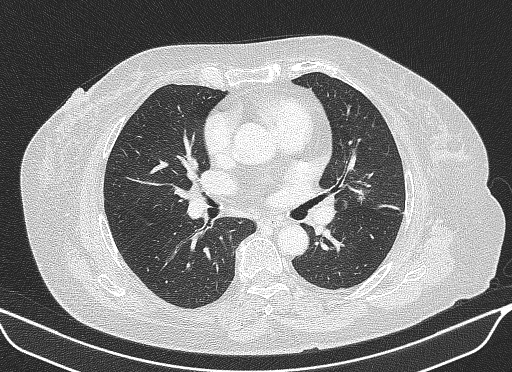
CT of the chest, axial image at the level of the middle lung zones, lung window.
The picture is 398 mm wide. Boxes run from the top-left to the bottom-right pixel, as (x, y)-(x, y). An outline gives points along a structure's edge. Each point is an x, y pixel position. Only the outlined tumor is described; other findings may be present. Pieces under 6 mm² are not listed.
Description: Two separate areas of tumor are outlined on this slice. The tumor lies in the mid left lung, surrounded by aerated lung. Part 1 measures about 17 by 15 mm. Part 2 measures about 6 x 6 mm. This slice lies near the lower end of the tumor. Part 1. Its outline runs through (363, 184) (367, 188) (366, 190) (367, 193) (365, 195) (363, 194) (362, 196) (364, 198) (368, 197) (370, 200) (368, 202) (365, 201) (363, 203) (360, 203) (357, 198) (357, 194) (354, 193) (352, 190) (354, 188) (357, 190) (360, 189). Part 2. Position: (343, 202)-(348, 208).